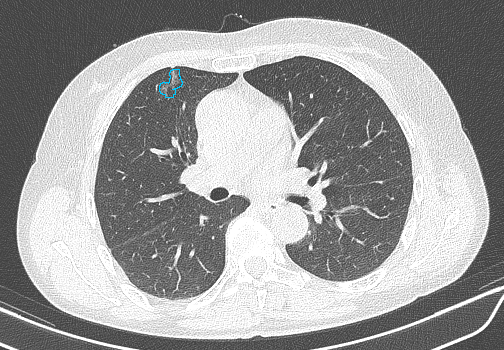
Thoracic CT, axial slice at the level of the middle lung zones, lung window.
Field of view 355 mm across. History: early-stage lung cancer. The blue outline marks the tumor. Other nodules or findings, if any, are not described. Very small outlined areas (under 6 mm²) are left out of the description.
Description: There is a nodule within the mid right lung, with aerated lung around it, toward the front, measuring about 21 by 13 mm on this slice.
Conclusion: This is the known early-stage lung cancer.